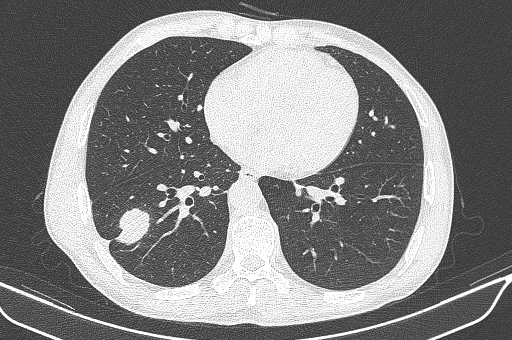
CT of the chest, axial image through the lower lungs, lung window settings.
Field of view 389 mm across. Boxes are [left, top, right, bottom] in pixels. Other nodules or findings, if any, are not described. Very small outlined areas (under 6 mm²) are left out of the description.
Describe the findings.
This slice shows a solid mass within the lower right lung, with aerated lung around it, posteriorly, about 33 by 23 mm. Primary lung cancer should be considered.
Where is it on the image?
Position: [115, 208, 152, 243].